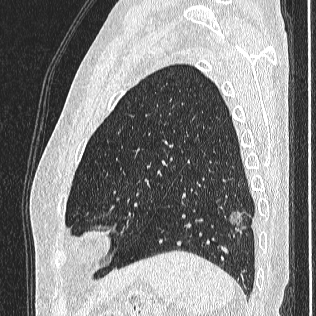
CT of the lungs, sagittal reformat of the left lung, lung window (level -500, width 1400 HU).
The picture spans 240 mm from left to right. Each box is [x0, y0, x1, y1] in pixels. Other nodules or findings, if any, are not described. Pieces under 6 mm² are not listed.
The outlined tumor is cut in two separate parts on this plane. The tumor lies within the lower left lung, with aerated lung around it, posteriorly. Part 1 measures about 16 by 12 mm. Part 2 measures about 5 x 4 mm. Part 1. It lies within [230, 209, 244, 228]. Part 2. Location on the image: [242, 224, 246, 229]. Primary lung cancer should be considered.